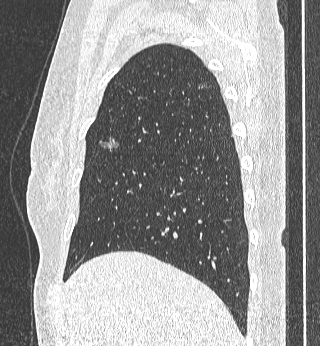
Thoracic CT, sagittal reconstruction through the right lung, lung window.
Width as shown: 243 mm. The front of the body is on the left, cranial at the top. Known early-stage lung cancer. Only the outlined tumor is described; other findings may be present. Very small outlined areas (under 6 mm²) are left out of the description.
{"findings": "This plane shows a nodule within the mid right lung, with aerated lung around it, anteriorly, about 16 by 15 mm.", "impression": "This is the known early-stage lung cancer."}